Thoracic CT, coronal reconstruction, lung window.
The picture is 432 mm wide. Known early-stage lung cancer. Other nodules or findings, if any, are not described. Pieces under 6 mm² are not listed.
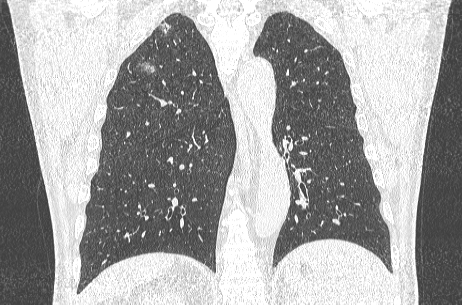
Description: There is a nodule in the upper right lung, surrounded by aerated lung, measuring about 2.1 x 1.5 cm on this plane.
Summary: In keeping with the known early-stage lung cancer.